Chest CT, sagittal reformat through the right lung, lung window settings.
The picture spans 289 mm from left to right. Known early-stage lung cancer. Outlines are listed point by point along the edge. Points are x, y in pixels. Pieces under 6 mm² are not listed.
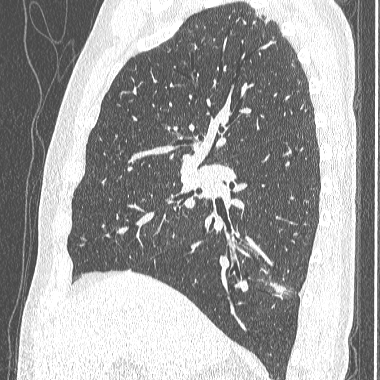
Findings: There is a nodule within the lower right lung, with aerated lung around it, posteriorly, measuring about 15 x 9 mm on this plane. Only the margin of the tumor lies in this plane. Its edge follows 271,282 278,282 279,284 282,283 284,286 287,287 286,293 277,293 276,291 274,291 273,288 270,286.